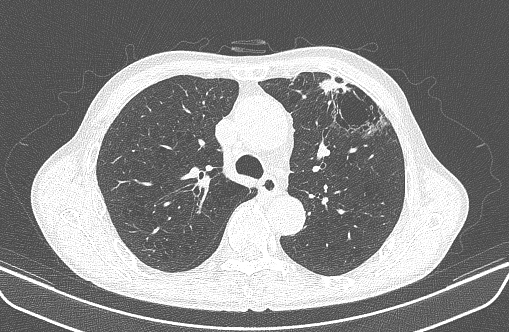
CT of the chest, axial slice, lung window settings.
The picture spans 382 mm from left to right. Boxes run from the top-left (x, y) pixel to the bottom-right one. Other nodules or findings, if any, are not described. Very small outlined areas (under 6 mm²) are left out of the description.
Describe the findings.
A mass is seen within the left lung, toward the front; it measures about 64 x 39 mm here. Concerning for primary lung cancer.
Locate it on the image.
Position: (317, 77) to (389, 139).